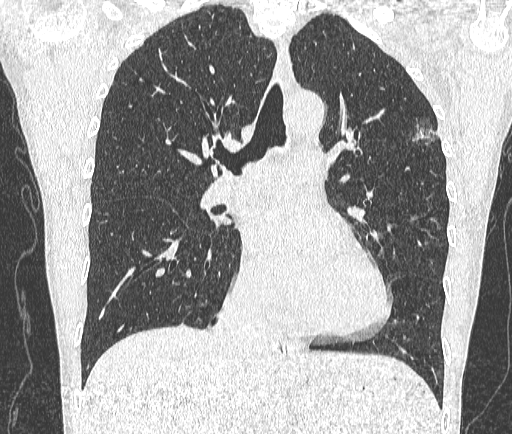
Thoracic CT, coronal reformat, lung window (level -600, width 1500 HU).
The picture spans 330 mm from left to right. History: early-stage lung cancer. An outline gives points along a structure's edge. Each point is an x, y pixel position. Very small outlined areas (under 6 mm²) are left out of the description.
Findings: This plane shows a nodule in the left lung, about 2.1 x 2.0 cm. Its outline runs through 418,116 425,116 427,119 430,119 432,125 435,127 435,142 431,142 429,145 425,145 424,143 418,143 416,145 409,140 408,142 411,136 412,127 416,123 416,119.
Conclusion: In keeping with the known early-stage lung cancer.